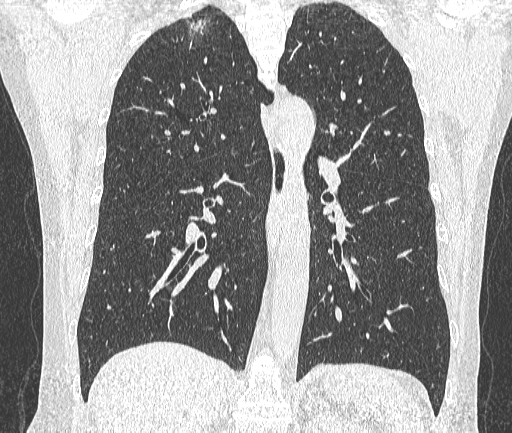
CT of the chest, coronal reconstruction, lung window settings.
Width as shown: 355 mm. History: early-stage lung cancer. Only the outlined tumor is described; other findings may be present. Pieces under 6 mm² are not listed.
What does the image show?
This plane shows a nodule in the upper right lung, surrounded by aerated lung, about 22 by 18 mm. This is the known early-stage lung cancer.